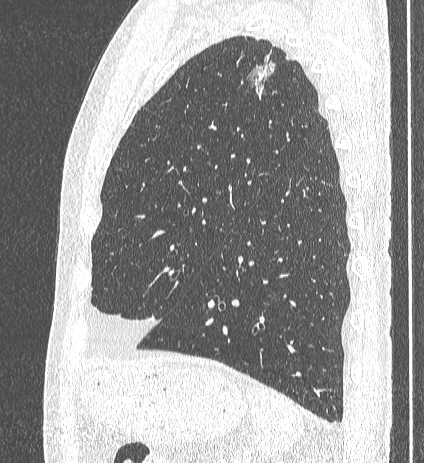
CT of the lungs, sagittal reformat of the left lung, lung window settings.
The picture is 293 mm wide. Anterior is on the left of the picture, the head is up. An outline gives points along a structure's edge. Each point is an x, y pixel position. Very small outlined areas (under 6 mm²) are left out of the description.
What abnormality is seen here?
This plane shows a nodule in the upper left lung, surrounded by aerated lung, about 30 by 18 mm. Suspicious for primary lung cancer.
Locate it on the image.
Its edge follows 265,56 269,56 271,59 274,59 276,64 273,69 272,76 264,84 266,92 262,96 257,96 255,91 252,89 250,82 246,80 246,77 248,72 257,64 263,63.